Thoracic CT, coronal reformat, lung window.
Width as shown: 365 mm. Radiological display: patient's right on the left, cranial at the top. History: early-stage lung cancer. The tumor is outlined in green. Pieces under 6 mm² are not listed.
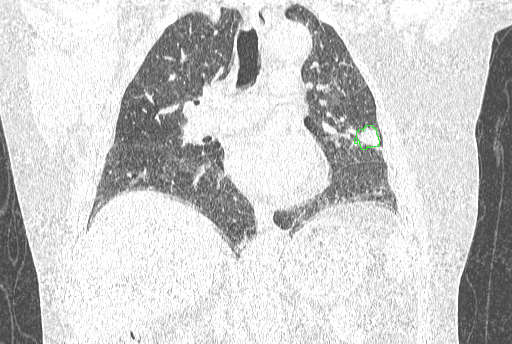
A nodule is seen within the mid left lung; it measures about 18 by 17 mm here. In keeping with the known early-stage lung cancer.